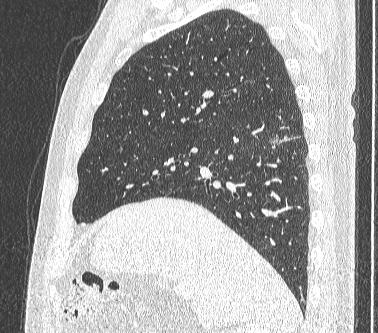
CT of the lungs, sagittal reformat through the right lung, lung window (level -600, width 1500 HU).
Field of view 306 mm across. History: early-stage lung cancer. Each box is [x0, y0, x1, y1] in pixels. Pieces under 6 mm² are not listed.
{"findings": "Lesion within the mid right lung, with aerated lung around it, posteriorly, about 19 by 11 mm in this plane. This plane passes near the tumor's edge.", "position": "[270, 133, 290, 145]."}